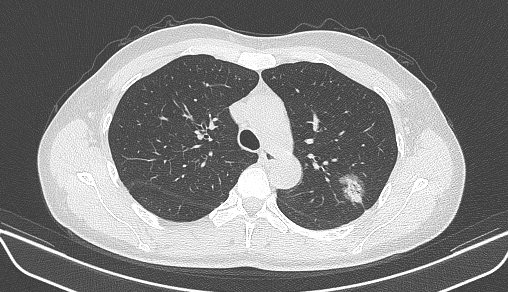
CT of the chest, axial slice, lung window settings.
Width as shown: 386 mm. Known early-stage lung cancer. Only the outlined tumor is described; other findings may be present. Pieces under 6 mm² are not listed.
Findings: There is a nodule in the left lung, surrounded by aerated lung, toward the back, measuring about 26 by 21 mm on this slice.
Conclusion: This is the known early-stage lung cancer.